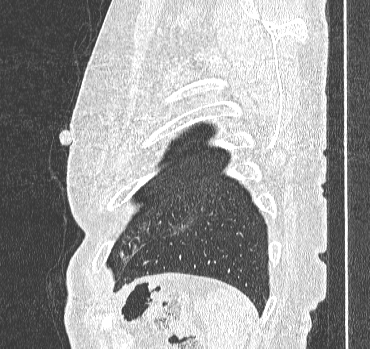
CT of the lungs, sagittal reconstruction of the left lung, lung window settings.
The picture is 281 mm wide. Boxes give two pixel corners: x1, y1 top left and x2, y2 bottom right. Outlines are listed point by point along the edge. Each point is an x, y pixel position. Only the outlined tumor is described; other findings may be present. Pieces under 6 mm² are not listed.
{"findings": "The outlined tumor is cut in two separate parts on this plane. The tumor lies in the lower left lung, surrounded by aerated lung. Part 1 measures about 12 x 7 mm. Part 2 measures about 5 x 3 mm. This plane passes near the tumor's edge.", "position": "Part 1. Its edge follows 190,217 191,223 187,226 187,229 181,229 180,225 185,224 187,218. Part 2. Position: x1=173 y1=226 x2=176 y2=232."}